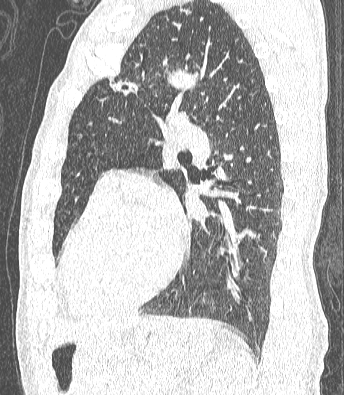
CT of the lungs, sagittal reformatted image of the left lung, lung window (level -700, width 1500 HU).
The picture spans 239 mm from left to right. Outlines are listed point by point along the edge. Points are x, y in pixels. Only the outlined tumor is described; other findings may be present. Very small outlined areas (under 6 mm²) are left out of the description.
{"findings": "There is a nodule in the upper left lung, surrounded by aerated lung, toward the front, measuring about 1.9 x 1.5 cm on this plane.", "position": "Its outline runs through 119,79 125,79 126,81 128,79 132,79 134,82 136,82 136,93 130,91 124,96 120,93 115,94 112,87 112,81 117,82.", "impression": "Suspicious for primary lung cancer."}